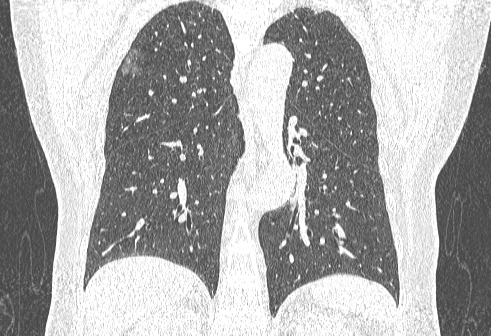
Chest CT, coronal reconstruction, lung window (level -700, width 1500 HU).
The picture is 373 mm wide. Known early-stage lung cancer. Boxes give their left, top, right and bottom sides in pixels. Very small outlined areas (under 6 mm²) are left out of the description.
This plane shows a ground-glass nodule within the upper right lung, about 26 x 20 mm. Location on the image: left=122, top=47, right=144, bottom=75. In keeping with the known early-stage lung cancer.